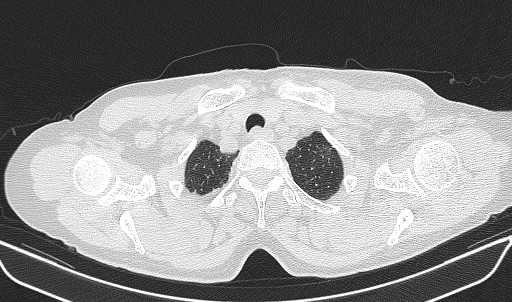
Thoracic CT, series of 5 axial images, cranial to caudal, lung window.
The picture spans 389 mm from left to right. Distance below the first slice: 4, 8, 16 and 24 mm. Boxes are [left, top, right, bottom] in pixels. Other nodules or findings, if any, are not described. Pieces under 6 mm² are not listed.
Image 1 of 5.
A nodule is seen in the upper left lung; it measures about 11 x 7 mm here. This slice lies near the upper end of the tumor. Its bounding box is [326, 147, 335, 160].
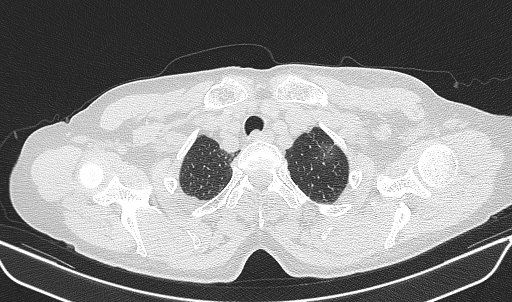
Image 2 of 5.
At this level it is about 17 by 15 mm.
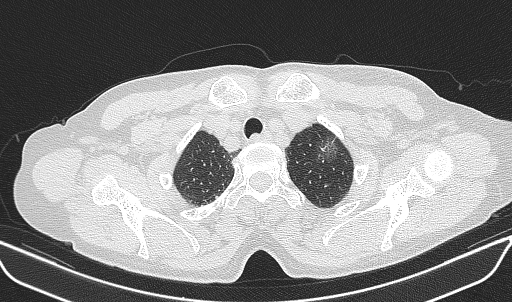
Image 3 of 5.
A nodule is seen within the upper left lung, with aerated lung around it; it measures about 18 by 17 mm here.
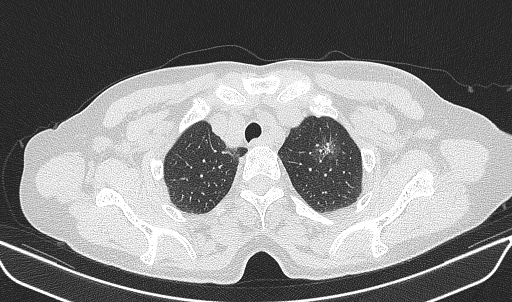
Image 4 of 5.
At this level it is about 24 by 18 mm.
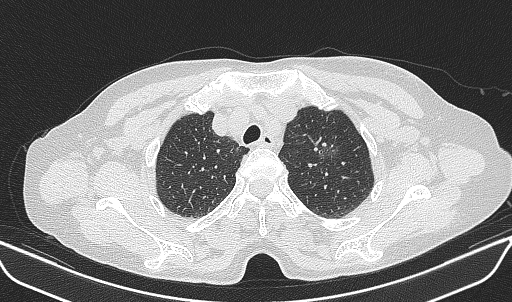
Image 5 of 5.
It measures about 17 by 13 mm on this slice.
Conclusion: The nodule measures 2.4 x 1.8 cm at its widest and spans 31 mm craniocaudally. Primary lung cancer should be considered.